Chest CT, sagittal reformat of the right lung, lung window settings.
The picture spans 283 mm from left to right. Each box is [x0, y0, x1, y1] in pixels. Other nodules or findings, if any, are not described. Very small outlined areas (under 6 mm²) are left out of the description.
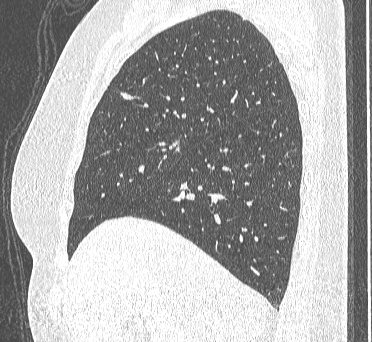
Findings: This plane shows a nodule in the mid right lung, surrounded by aerated lung, about 11 by 8 mm. It lies within [172, 140, 181, 153].
IMPRESSION: Concerning for primary lung cancer.